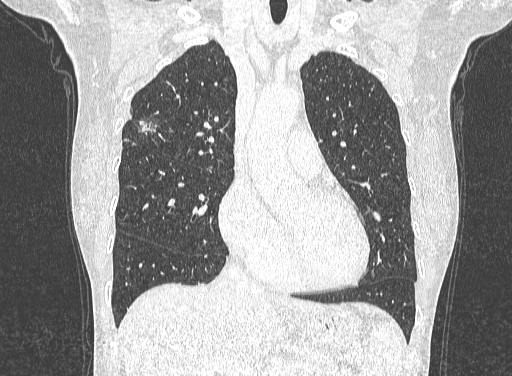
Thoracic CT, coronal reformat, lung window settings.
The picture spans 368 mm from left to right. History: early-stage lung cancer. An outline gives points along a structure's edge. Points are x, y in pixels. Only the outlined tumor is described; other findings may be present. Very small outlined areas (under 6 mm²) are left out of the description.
Findings: A nodule is seen within the right lung, with aerated lung around it; it measures about 21 by 18 mm here. Outline: 140,115 147,115 149,118 150,117 155,118 156,135 154,140 151,140 150,138 148,140 145,140 143,137 139,138 137,120.
Impression: This is the known early-stage lung cancer.